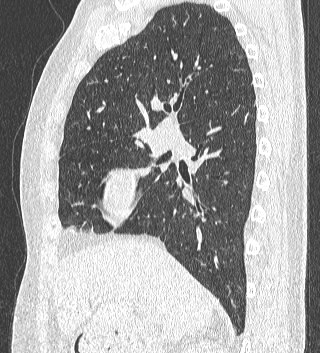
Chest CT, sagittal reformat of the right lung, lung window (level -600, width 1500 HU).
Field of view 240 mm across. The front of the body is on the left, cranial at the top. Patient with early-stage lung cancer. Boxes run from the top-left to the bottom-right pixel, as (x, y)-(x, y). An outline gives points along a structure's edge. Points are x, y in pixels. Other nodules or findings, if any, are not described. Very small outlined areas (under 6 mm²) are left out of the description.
Findings: Two separate areas of tumor are outlined on this plane. The tumor lies within the lower right lung. Part 1 measures about 5 by 3 mm. Part 2 measures about 5 by 4 mm. Only the margin of the tumor lies in this plane. Part 1. It lies within (190, 205)-(193, 211). Part 2. Its outline runs through (200, 213) (202, 213) (202, 218) (200, 218).